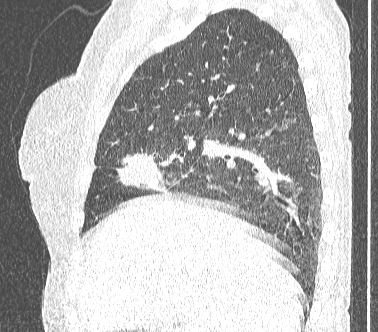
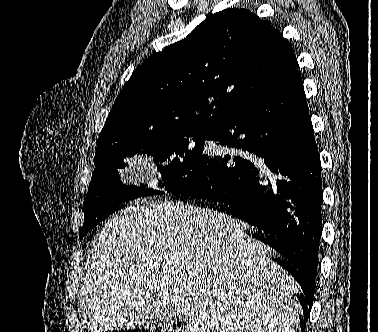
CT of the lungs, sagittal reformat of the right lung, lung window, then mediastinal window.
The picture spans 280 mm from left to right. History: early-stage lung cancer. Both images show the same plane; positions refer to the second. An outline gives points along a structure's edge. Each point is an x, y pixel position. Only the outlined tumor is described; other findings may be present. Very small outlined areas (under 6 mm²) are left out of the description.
Findings: This plane shows a solid mass in the right lung, anteriorly, about 31 x 30 mm. It has a median CT number of about 40 HU. Its edge follows 134,153 136,154 147,153 151,155 152,159 154,159 158,169 158,175 153,178 152,183 149,187 143,187 140,183 133,183 132,181 123,180 120,181 122,163 126,160 127,155.
Impression: In keeping with the known early-stage lung cancer.